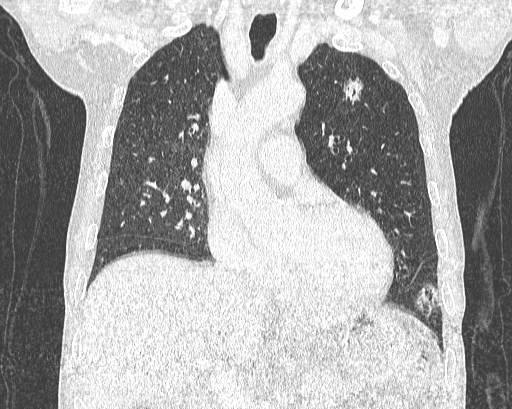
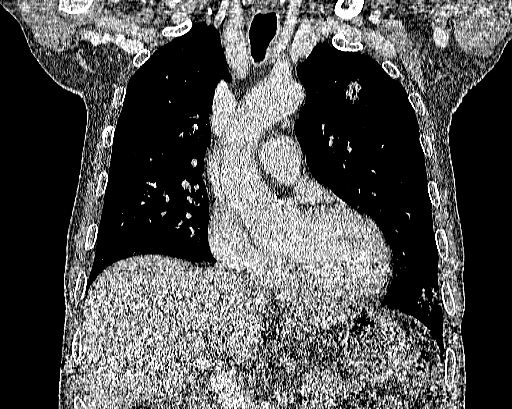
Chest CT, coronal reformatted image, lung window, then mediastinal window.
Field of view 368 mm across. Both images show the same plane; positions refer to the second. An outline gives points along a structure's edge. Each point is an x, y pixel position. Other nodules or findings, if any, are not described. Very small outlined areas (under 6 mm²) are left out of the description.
There is a nodule in the upper left lung, surrounded by aerated lung, measuring about 22 by 16 mm on this plane. Outline: 357,77 358,79 362,79 363,81 361,92 362,98 361,101 354,102 353,106 353,104 351,102 348,102 345,98 342,88 345,85 345,79 356,79. Suspicious for primary lung cancer.